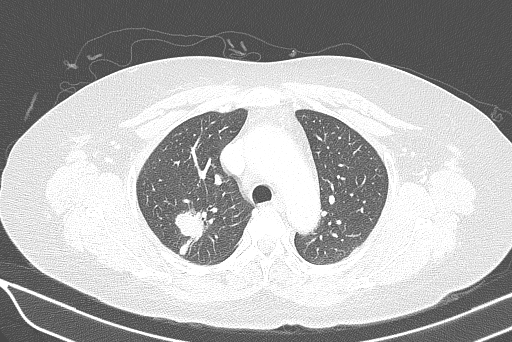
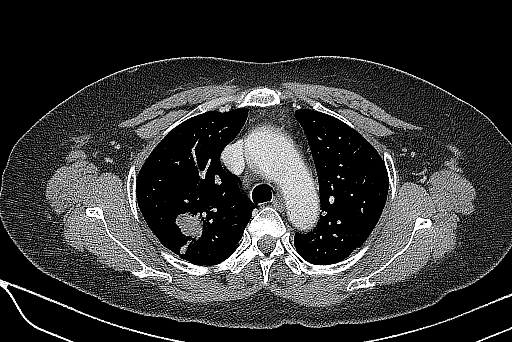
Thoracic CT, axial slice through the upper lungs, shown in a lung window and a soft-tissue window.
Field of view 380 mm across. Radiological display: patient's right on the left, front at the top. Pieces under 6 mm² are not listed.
There is a solid nodule in the upper right lung, surrounded by aerated lung, toward the back, measuring about 27 by 20 mm on this slice. It has a median density of about 35 HU. Suspicious for primary lung cancer.